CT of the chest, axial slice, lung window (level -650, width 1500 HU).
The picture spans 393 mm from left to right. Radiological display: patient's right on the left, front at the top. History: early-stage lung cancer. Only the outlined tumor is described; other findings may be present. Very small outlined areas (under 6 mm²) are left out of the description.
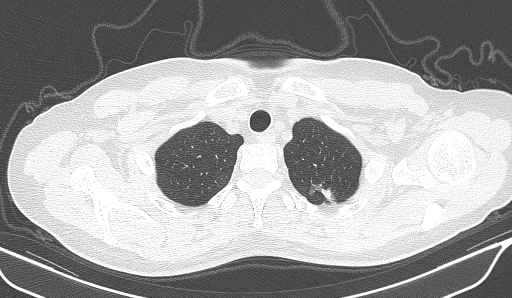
This slice shows a nodule in the upper left lung, about 27 x 14 mm. In keeping with the known early-stage lung cancer.